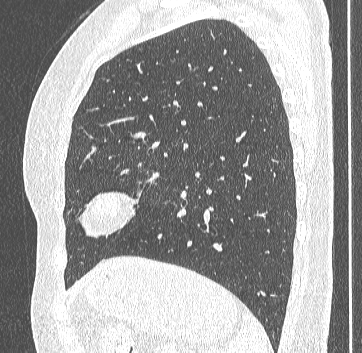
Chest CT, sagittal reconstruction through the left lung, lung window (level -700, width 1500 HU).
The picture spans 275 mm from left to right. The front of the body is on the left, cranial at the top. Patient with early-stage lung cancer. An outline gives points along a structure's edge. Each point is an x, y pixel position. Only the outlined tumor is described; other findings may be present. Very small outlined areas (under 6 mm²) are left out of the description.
Findings: A nodule is seen within the upper left lung, with aerated lung around it; it measures about 10 by 9 mm here. Its outline runs through 192,66 197,67 199,72 198,77 195,75 193,71 191,74 188,73 188,71.
Summary: In keeping with the known early-stage lung cancer.